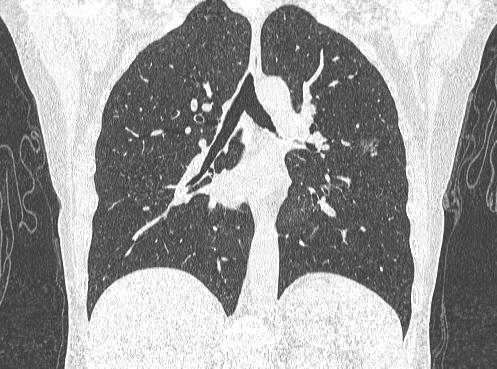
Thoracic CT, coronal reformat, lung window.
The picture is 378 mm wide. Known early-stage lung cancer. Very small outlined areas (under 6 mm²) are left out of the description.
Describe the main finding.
Pure ground-glass nodule in the mid left lung, surrounded by aerated lung, about 18 x 15 mm in this plane. This is the known early-stage lung cancer.